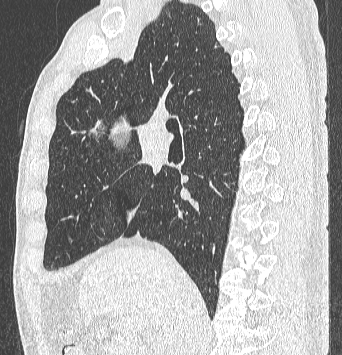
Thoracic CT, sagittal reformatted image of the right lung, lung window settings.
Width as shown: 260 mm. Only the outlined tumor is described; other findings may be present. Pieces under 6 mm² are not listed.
This plane shows a nodule within the mid right lung, anteriorly, about 21 by 15 mm. Concerning for primary lung cancer.